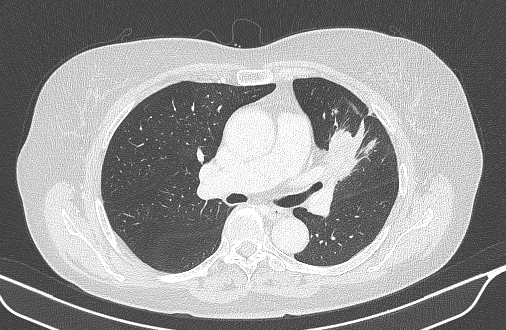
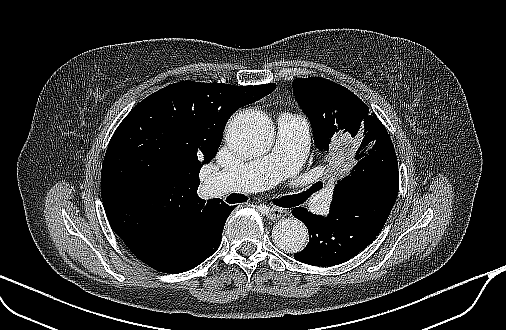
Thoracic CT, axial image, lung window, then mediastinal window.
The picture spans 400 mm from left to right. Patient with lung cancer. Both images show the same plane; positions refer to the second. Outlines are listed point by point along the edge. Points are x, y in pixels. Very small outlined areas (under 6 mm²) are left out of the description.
{"findings": "Solid mass in the mid left lung, about 47 by 26 mm in this plane.", "appearance": "It has a median CT number of about 60 HU.", "position": "360,122 361,128 356,131 359,133 359,142 357,144 354,165 350,171 351,174 348,177 339,176 327,168 329,164 327,160 327,155 329,153 329,142 336,131 343,129 344,126 353,132 359,128.", "impression": "In keeping with the known lung cancer."}